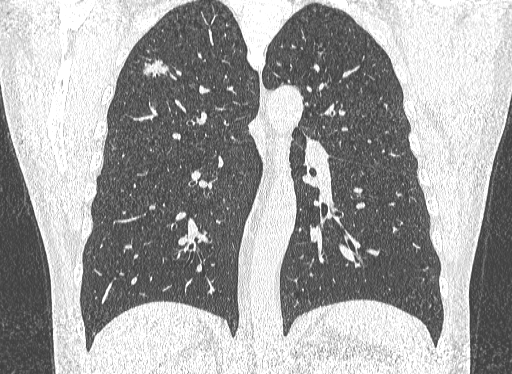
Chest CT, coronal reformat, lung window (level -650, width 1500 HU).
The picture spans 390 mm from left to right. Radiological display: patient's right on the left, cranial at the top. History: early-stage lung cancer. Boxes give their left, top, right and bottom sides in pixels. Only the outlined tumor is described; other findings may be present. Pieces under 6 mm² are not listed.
FINDINGS: A nodule is seen in the upper right lung, surrounded by aerated lung; it measures about 21 x 18 mm here. Position: left=142, top=58, right=168, bottom=78.
Impression: In keeping with the known early-stage lung cancer.